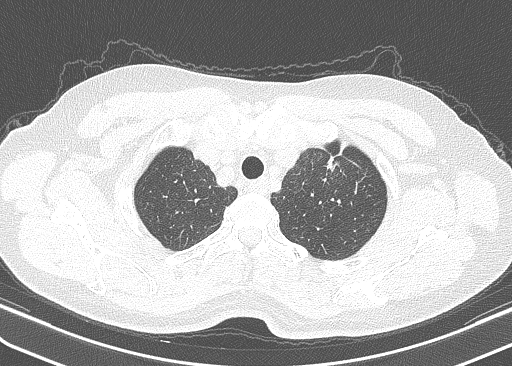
Thoracic CT, series of 6 axial images, cranial to caudal, lung window settings.
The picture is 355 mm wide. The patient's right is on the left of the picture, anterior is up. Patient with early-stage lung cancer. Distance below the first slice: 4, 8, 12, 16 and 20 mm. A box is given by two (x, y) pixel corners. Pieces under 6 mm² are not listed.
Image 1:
Nodule in the upper left lung, surrounded by aerated lung, anteriorly, about 10 by 8 mm in this plane. This slice lies near the upper end of the tumor. Position: (327, 159)-(338, 170).
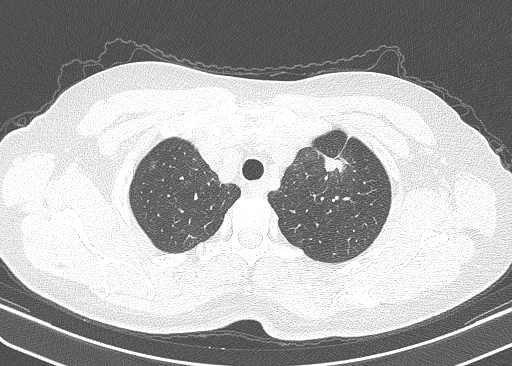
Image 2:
The outlined tumor is cut in two separate parts on this slice. The tumor lies within the upper left lung, with aerated lung around it, toward the front. Part 1 measures about 1.9 x 1.4 cm. Part 2 measures about 4 x 4 mm. Part 1. Its bounding box is (322, 154)-(344, 171). Part 2. Position: (326, 173)-(329, 176).
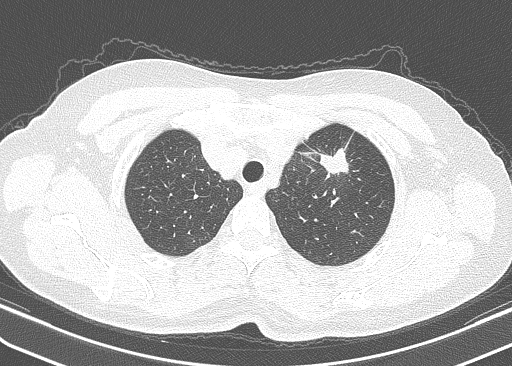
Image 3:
Solid nodule within the upper left lung, with aerated lung around it, anteriorly, about 23 by 23 mm in this plane. Location on the image: (319, 148)-(349, 177).
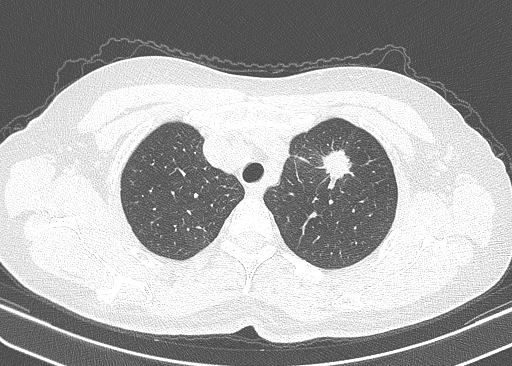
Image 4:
The solid nodule measures about 29 by 23 mm here. Position: (321, 149)-(351, 188).
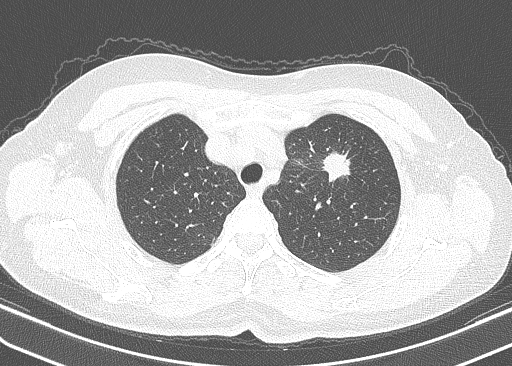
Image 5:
At this level it is about 23 by 22 mm. Its bounding box is (323, 152)-(352, 182).
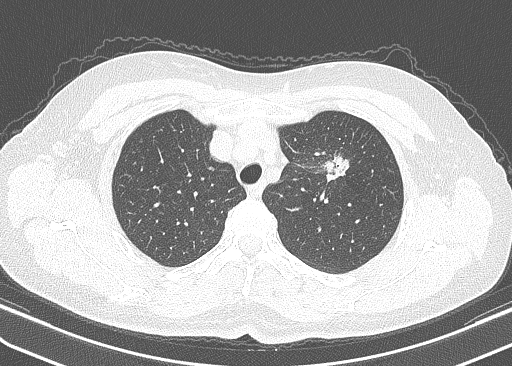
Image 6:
At this level it is about 2.1 x 1.8 cm. Location on the image: (324, 156)-(350, 181).
Impression: Solid nodule measuring 29 x 23 mm on its widest slice and 30 mm from top to bottom, volume about 5.4 mL. This is the known early-stage lung cancer.